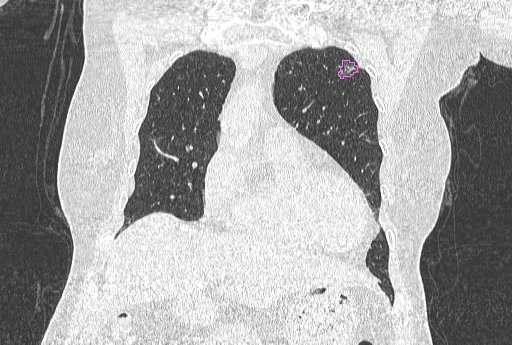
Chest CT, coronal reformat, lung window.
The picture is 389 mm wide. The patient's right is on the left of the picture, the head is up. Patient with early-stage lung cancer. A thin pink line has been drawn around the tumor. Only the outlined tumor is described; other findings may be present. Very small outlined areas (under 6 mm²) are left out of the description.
Findings: A nodule is seen within the upper left lung, with aerated lung around it; it measures about 15 x 13 mm here.
Impression: In keeping with the known early-stage lung cancer.